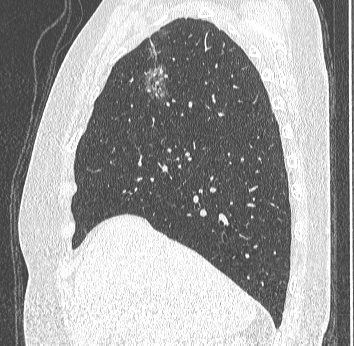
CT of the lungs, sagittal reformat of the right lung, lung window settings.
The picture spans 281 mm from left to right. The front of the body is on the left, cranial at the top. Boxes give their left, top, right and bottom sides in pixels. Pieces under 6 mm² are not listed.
FINDINGS: The outlined tumor is cut in two separate parts on this plane. The tumor lies in the upper right lung, surrounded by aerated lung. Part 1 measures about 3.5 x 2.1 cm. Part 2 measures about 7 by 5 mm. Part 1. Location on the image: left=146, top=58, right=167, bottom=100. Part 2. It lies within left=155, top=48, right=159, bottom=55.
IMPRESSION: Suspicious for primary lung cancer.